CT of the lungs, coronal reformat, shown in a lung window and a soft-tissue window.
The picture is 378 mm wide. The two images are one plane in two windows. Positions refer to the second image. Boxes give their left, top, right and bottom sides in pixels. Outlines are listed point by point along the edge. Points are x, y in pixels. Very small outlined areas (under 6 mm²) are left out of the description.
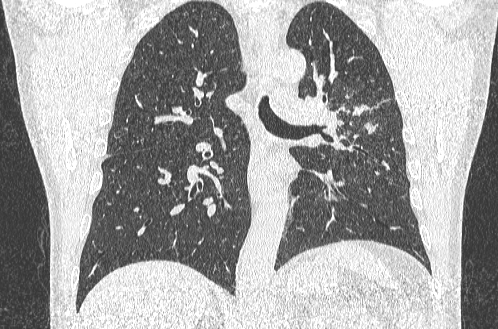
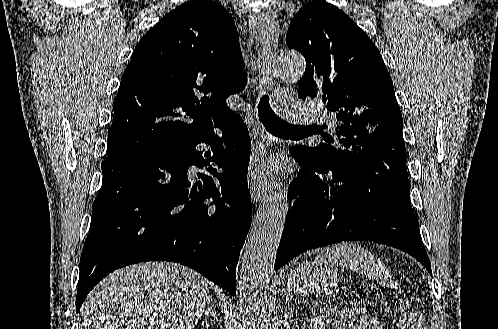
On this image: Two separate areas of tumor are outlined on this plane. The tumor lies within the mid left lung. Part 1 measures about 27 by 23 mm. Part 2 measures about 12 x 12 mm. This plane passes near the tumor's edge. Part 1. Its edge follows (324, 109) (328, 109) (332, 113) (333, 116) (337, 116) (341, 120) (343, 120) (346, 117) (349, 118) (350, 120) (350, 123) (347, 125) (341, 123) (337, 127) (333, 127) (332, 128) (333, 135) (330, 139) (327, 140) (322, 139) (319, 135) (320, 129) (319, 116) (320, 113). Part 2. Location on the image: left=353, top=104, right=365, bottom=116.